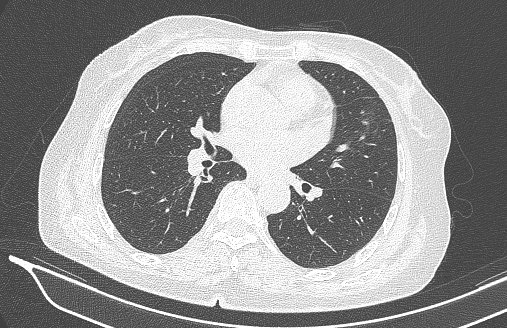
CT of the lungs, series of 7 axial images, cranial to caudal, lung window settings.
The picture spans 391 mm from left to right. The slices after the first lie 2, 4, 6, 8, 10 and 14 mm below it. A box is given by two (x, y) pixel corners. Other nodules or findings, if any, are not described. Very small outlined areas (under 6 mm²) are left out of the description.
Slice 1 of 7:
This slice shows a nodule in the left lung, surrounded by aerated lung, about 12 by 8 mm. The tumor is larger on the slices below. Its bounding box is (361, 115)-(375, 125).
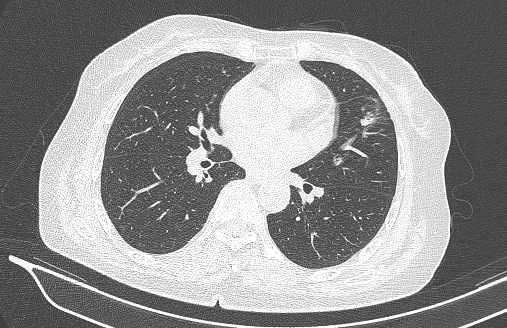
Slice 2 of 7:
At this level it is about 16 x 13 mm.
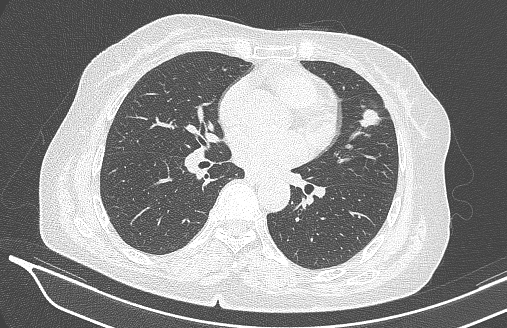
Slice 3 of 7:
At this level it is about 17 x 14 mm.
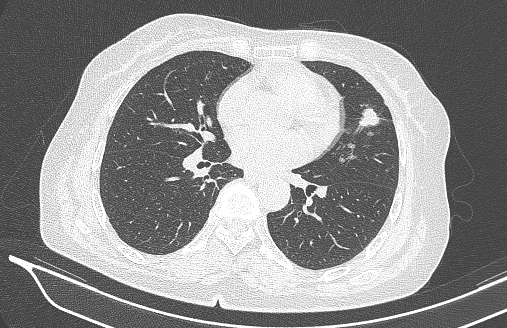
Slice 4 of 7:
It measures about 19 by 17 mm on this slice.
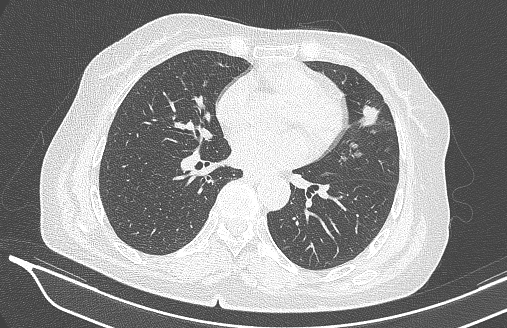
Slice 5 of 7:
It measures about 2.1 x 1.6 cm on this slice.
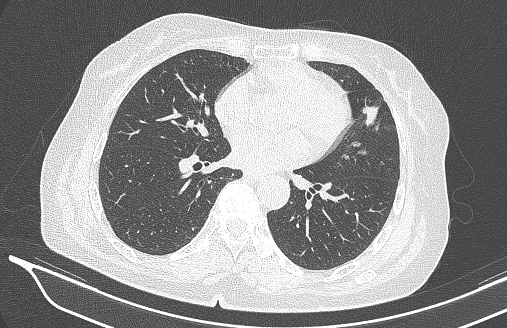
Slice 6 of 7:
The solid nodule measures about 1.8 x 1.5 cm here.
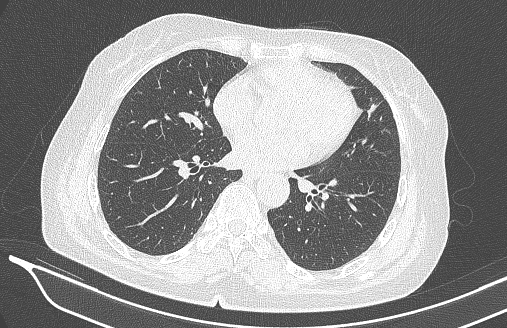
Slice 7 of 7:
The nodule measures about 11 x 6 mm here. The tumor is larger on the slices above. Position: (367, 104)-(375, 117).
Impression: Solid nodule measuring 2.1 x 1.6 cm on its widest slice and 17 mm from top to bottom, volume about 2.1 mL. Primary lung cancer should be considered.